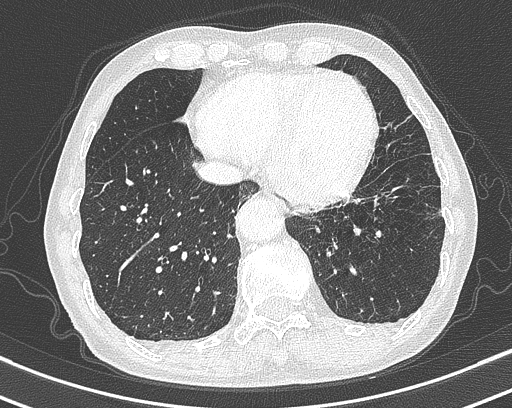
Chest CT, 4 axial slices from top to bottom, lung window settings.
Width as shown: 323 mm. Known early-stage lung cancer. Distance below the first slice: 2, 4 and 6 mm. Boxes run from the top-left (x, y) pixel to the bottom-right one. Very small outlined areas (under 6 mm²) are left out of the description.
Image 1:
Nodule within the lower left lung, about 9 x 8 mm in this plane. Its bounding box is (429, 206) to (440, 217).
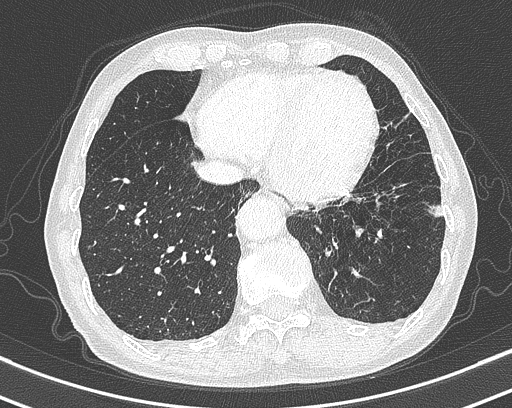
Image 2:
At this level it is about 13 by 11 mm. Its bounding box is (427, 202) to (443, 217).
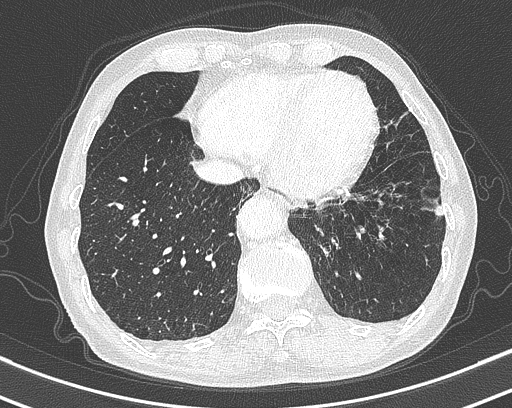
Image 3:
The nodule measures about 12 by 9 mm here. Its bounding box is (428, 202) to (442, 217).
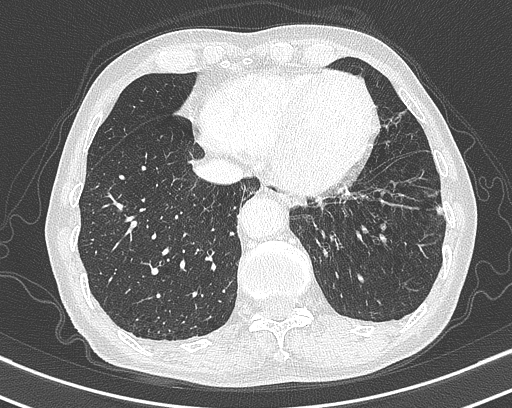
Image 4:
It measures about 7 x 6 mm on this slice. This slice lies near the lower end of the tumor. Position: (435, 206) to (442, 215).
Conclusion: Nodule measuring 1.3 x 1.1 cm on its widest slice and 10 mm from top to bottom, volume about 0.44 mL. In keeping with the known early-stage lung cancer.